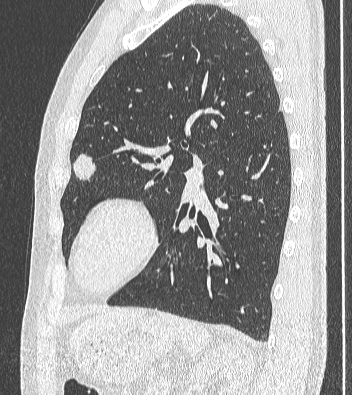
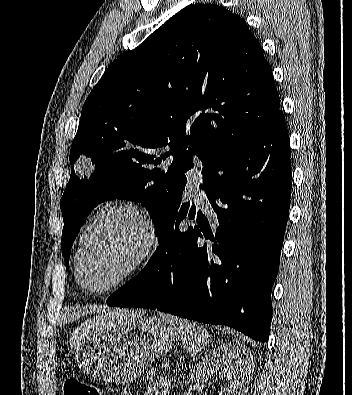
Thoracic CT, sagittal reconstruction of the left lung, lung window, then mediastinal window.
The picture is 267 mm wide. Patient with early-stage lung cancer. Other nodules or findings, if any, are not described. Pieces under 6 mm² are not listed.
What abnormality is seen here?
There is a solid nodule in the mid left lung, surrounded by aerated lung, anteriorly, measuring about 22 x 18 mm on this plane. This is the known early-stage lung cancer.